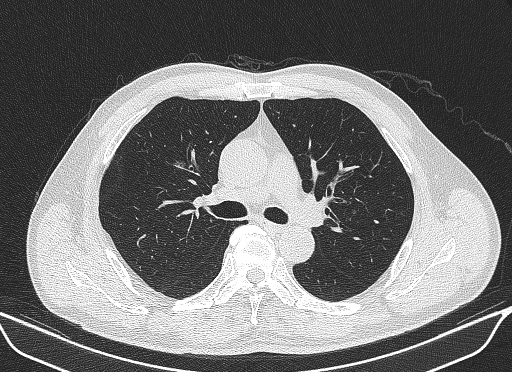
Thoracic CT, axial slice, lung window (level -500, width 1400 HU).
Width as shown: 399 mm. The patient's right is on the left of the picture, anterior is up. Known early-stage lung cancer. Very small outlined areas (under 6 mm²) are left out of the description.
This slice shows a ground-glass nodule in the right lung, surrounded by aerated lung, about 16 by 10 mm. In keeping with the known early-stage lung cancer.